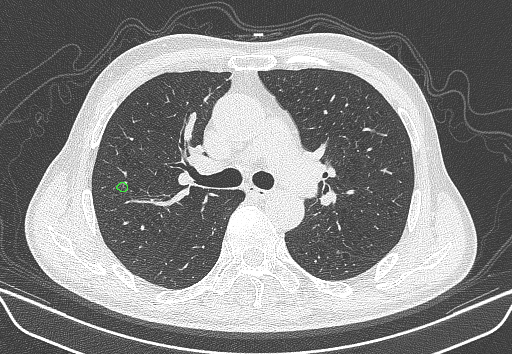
CT of the lungs, axial image, lung window (level -600, width 1500 HU).
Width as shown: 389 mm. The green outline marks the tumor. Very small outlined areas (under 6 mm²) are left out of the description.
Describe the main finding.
Nodule within the mid right lung, with aerated lung around it, about 8 by 6 mm in this plane. The tumor is larger on the slices above.